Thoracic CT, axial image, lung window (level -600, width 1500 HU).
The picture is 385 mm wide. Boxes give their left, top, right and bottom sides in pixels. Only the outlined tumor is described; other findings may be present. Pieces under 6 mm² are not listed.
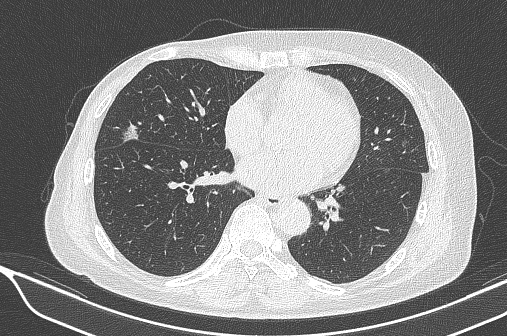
This slice shows a nodule in the right lung, surrounded by aerated lung, about 1.4 x 1.4 cm. It lies within left=122, top=125, right=139, bottom=141. Suspicious for primary lung cancer.